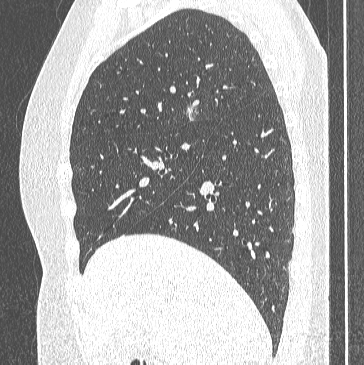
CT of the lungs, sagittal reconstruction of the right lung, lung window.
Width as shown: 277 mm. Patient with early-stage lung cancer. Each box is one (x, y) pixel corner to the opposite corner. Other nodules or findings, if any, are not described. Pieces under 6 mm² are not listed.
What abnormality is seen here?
A nodule is seen within the right lung, with aerated lung around it; it measures about 14 x 10 mm here. This is the known early-stage lung cancer.
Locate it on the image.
Position: (186, 104) to (201, 117).